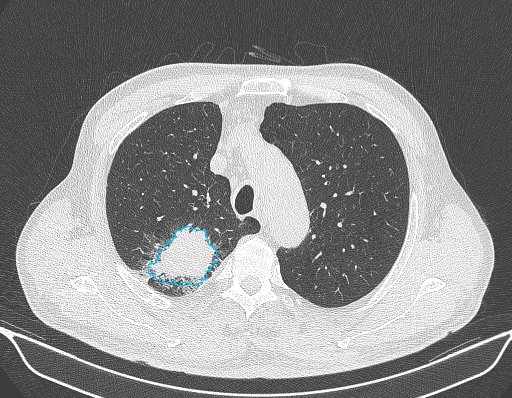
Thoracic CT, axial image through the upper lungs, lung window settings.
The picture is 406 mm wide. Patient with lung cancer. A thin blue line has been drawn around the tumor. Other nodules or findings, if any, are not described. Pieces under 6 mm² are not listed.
This slice shows a solid mass within the upper right lung, posteriorly, about 5.6 x 4.5 cm. This is the known lung cancer.